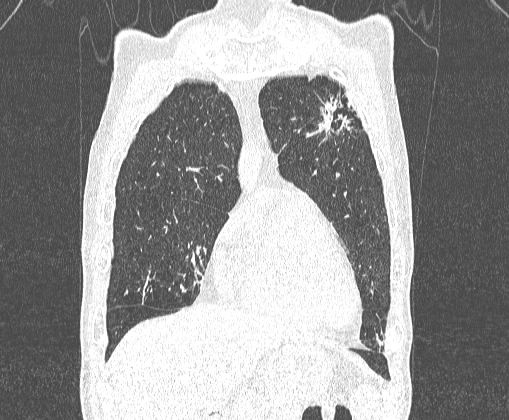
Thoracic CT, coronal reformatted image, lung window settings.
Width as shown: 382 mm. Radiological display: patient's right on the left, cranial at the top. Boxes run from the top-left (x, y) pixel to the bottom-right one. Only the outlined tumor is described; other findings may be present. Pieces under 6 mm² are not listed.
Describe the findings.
Two separate areas of tumor are outlined on this plane. The tumor lies within the left lung. Part 1 measures about 36 x 35 mm. Part 2 measures about 4 by 4 mm. Concerning for primary lung cancer.
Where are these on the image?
Part 1. Position: (316, 97) to (360, 140). Part 2. Position: (339, 93) to (342, 96).